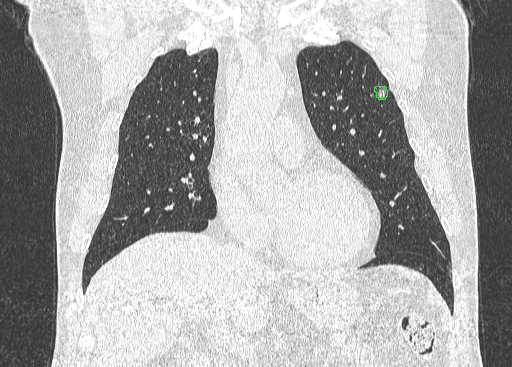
Thoracic CT, coronal reformatted image, lung window settings.
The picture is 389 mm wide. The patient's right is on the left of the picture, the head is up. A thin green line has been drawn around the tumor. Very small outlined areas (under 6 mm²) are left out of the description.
Description: A nodule is seen in the upper left lung, surrounded by aerated lung; it measures about 11 by 9 mm here.
Impression: Suspicious for primary lung cancer.